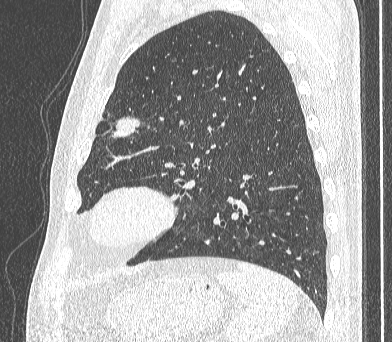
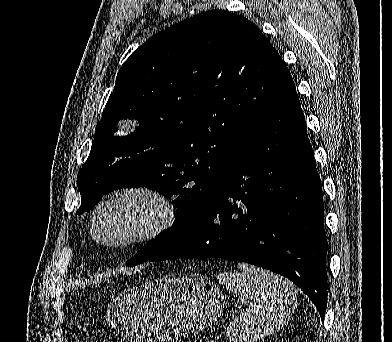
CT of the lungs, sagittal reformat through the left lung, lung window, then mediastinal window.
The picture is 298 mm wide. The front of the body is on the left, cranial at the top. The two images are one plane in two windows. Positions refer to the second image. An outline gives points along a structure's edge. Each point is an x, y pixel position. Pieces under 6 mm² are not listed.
Findings: There is a solid nodule in the mid left lung, surrounded by aerated lung, toward the front, measuring about 2.4 x 2.0 cm on this plane. Outline: 130,115 134,117 136,120 141,120 141,125 135,128 135,133 134,135 132,133 131,134 129,140 126,136 116,136 115,135 116,124 120,116 128,117.
Impression: Suspicious for primary lung cancer.